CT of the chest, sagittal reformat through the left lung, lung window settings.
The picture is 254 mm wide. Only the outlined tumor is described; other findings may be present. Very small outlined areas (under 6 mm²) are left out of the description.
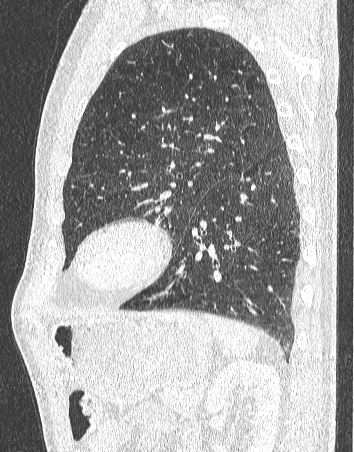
Description: There is a nodule within the mid left lung, with aerated lung around it, posteriorly, measuring about 2.0 x 1.2 cm on this plane.
IMPRESSION: Suspicious for primary lung cancer.